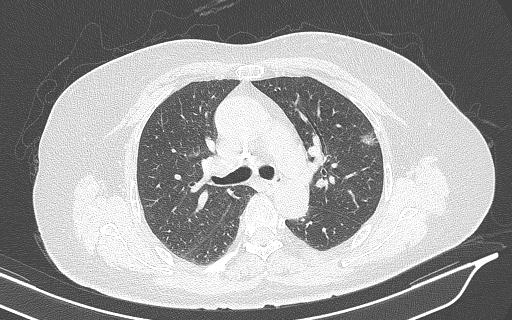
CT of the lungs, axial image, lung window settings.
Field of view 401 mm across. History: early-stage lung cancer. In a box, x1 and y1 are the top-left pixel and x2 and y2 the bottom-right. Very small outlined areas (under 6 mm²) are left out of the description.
{"findings": "There is a nodule in the mid left lung, measuring about 15 by 11 mm on this slice.", "position": "It lies within x1=360 y1=132 x2=378 y2=146.", "impression": "This is the known early-stage lung cancer."}